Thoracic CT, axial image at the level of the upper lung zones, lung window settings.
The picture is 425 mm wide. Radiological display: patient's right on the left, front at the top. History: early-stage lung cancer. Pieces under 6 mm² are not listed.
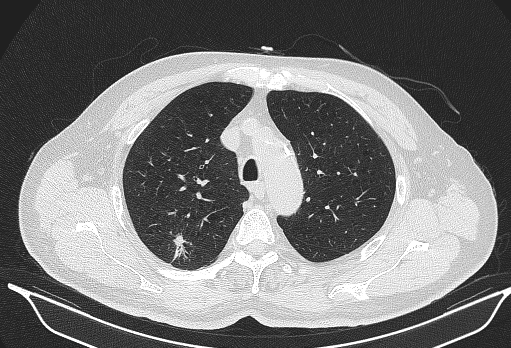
On this image: There is a solid nodule within the upper right lung, with aerated lung around it, toward the back, measuring about 20 x 14 mm on this slice.
IMPRESSION: This is the known early-stage lung cancer.